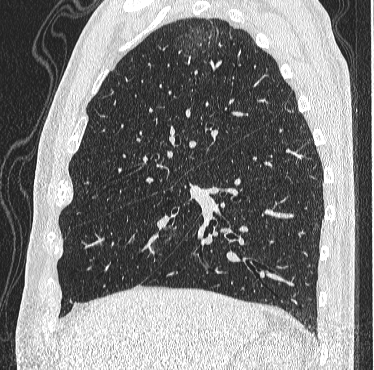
CT of the chest, sagittal reformat through the right lung, lung window (level -500, width 1400 HU).
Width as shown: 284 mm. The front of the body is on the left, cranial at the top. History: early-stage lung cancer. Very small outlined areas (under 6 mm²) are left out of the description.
Description: There is a mass in the upper right lung, surrounded by aerated lung, measuring about 34 by 31 mm on this plane.
Summary: This is the known early-stage lung cancer.